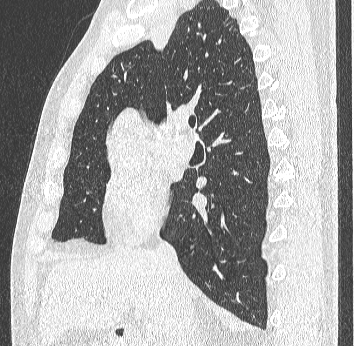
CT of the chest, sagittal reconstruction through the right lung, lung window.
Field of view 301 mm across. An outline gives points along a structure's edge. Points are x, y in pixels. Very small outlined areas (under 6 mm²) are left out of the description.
Nodule in the upper right lung, surrounded by aerated lung, anteriorly, about 12 by 11 mm in this plane. Outline: 130,61 134,63 134,66 130,68 129,71 124,71 122,67 122,62 129,62. Primary lung cancer should be considered.